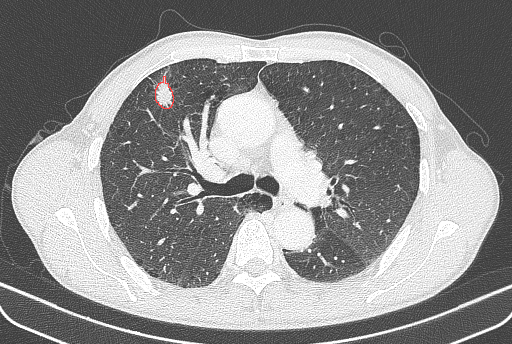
Thoracic CT, axial slice through the mid lungs, lung window (level -600, width 1600 HU).
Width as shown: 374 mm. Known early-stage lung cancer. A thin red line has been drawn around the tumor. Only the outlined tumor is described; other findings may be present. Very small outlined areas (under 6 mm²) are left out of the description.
This slice shows a solid nodule within the mid right lung, with aerated lung around it, toward the front, about 2.3 x 1.3 cm. In keeping with the known early-stage lung cancer.